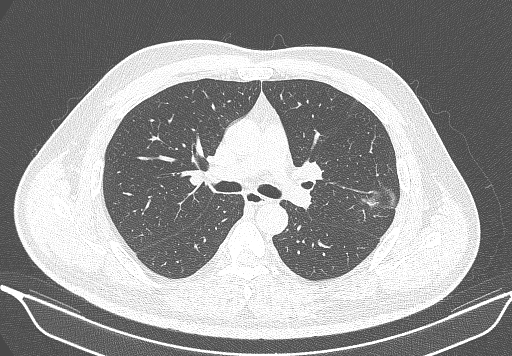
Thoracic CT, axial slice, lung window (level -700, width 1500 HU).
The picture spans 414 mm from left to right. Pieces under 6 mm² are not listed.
- Findings: A nodule is seen in the left lung, surrounded by aerated lung; it measures about 1.9 x 1.5 cm here.
- Impression: Primary lung cancer should be considered.